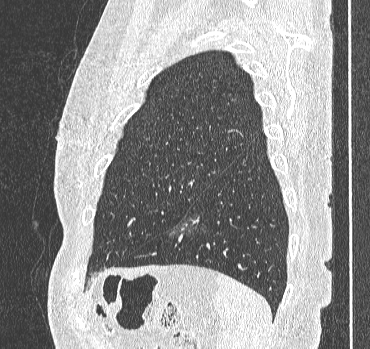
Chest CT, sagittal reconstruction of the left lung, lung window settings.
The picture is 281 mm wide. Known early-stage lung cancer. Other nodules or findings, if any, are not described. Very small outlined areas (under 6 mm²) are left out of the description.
This plane shows a nodule within the lower left lung, with aerated lung around it, about 28 x 16 mm. In keeping with the known early-stage lung cancer.